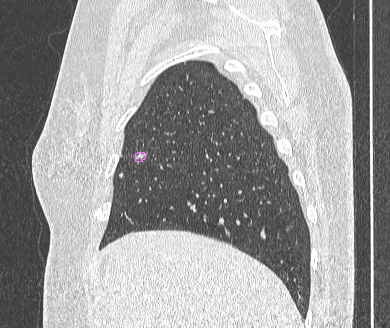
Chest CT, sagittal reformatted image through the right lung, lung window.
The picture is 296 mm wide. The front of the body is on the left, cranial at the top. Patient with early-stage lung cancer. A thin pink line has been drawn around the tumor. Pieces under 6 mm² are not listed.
Nodule within the mid right lung, with aerated lung around it, toward the front, about 8 x 7 mm in this plane. In keeping with the known early-stage lung cancer.